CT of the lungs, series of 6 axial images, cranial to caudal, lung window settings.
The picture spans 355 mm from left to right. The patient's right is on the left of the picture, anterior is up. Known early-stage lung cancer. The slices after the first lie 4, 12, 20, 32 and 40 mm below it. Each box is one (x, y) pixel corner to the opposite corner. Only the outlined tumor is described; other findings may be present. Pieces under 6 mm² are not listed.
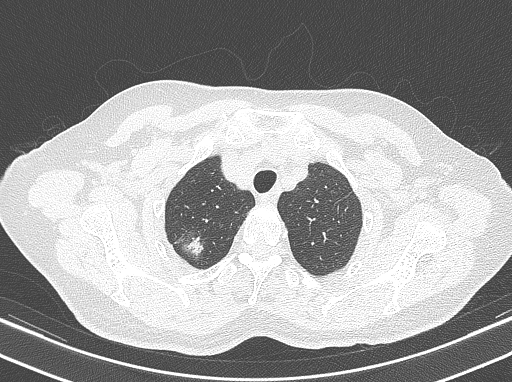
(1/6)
Lesion within the upper right lung, with aerated lung around it, posteriorly, about 21 by 13 mm in this plane. This slice lies near the upper end of the tumor. Location on the image: (182, 233) to (206, 259).
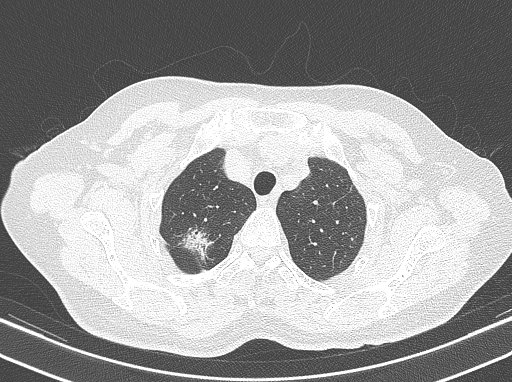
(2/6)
This slice shows a lesion within the upper right lung, toward the back, about 24 x 20 mm. It lies within (182, 230) to (215, 259).
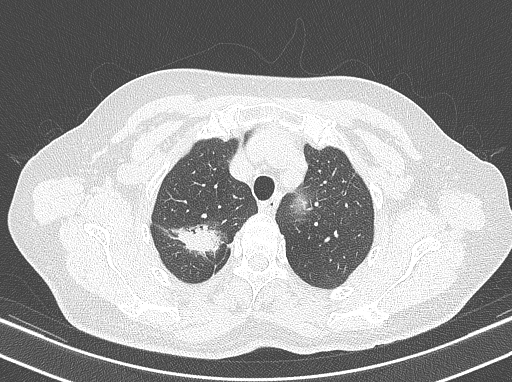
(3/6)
A solid mass is seen within the upper right lung; it measures about 34 x 26 mm here. Its bounding box is (176, 222) to (223, 258).
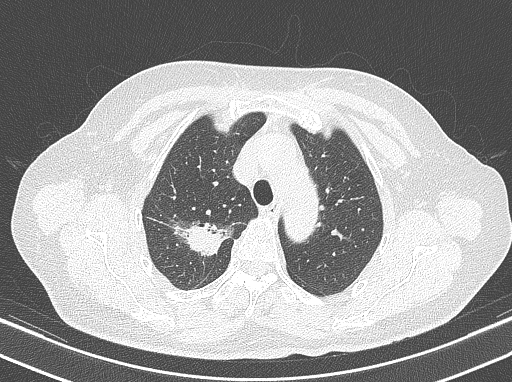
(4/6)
It measures about 45 x 30 mm on this slice. Location on the image: (171, 220) to (234, 259).
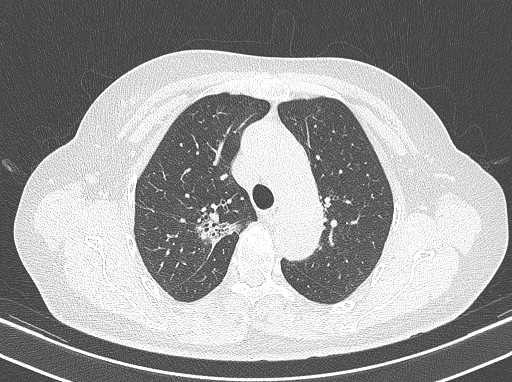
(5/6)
A solid mass is seen within the right lung; it measures about 30 by 24 mm here. Its bounding box is (193, 212) to (235, 246).
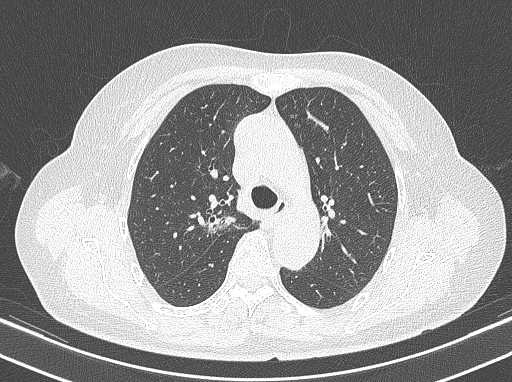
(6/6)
It measures about 22 by 13 mm on this slice. The tumor is larger on the slices above. Position: (204, 215) to (233, 234).
IMPRESSION: The solid mass measures 4.5 x 3.0 cm at its widest and spans 48 mm craniocaudally. This is the known early-stage lung cancer.